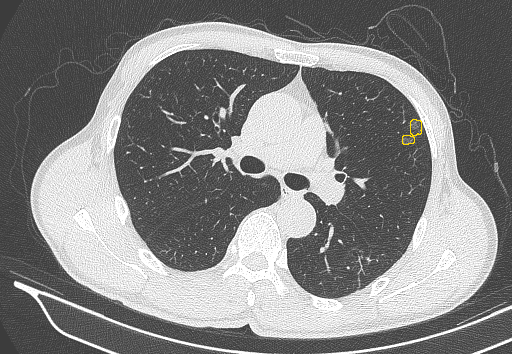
CT of the chest, axial slice through the mid lungs, lung window.
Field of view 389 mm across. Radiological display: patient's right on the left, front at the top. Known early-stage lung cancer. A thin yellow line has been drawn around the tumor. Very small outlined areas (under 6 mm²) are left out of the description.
The outlined tumor is cut in two separate parts on this slice. The tumor lies in the mid left lung. Part 1 measures about 1.2 x 1.0 cm. Part 2 measures about 9 by 7 mm. This is the known early-stage lung cancer.